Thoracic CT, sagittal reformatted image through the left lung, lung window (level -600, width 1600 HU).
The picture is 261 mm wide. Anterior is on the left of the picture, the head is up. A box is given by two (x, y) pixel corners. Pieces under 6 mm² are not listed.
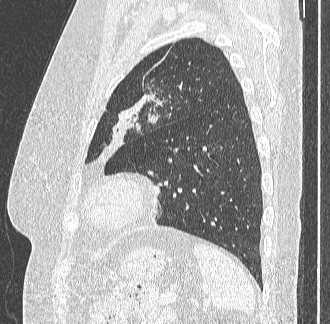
{"findings": "A lesion is seen within the mid left lung, anteriorly; it measures about 15 x 11 mm here. This plane passes near the tumor's edge.", "position": "It lies within (119, 115)-(132, 130)."}